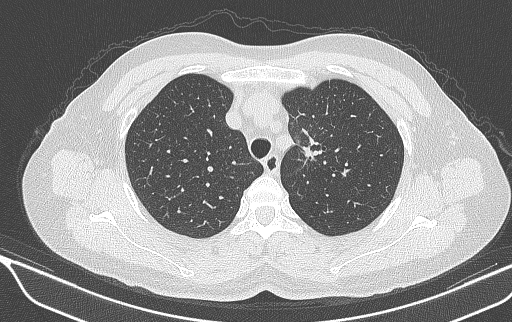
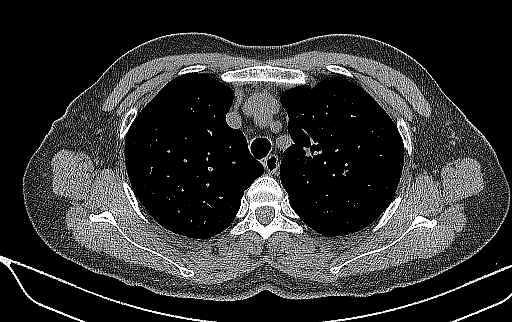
CT of the chest, axial slice through the upper lungs, shown in a lung window and a soft-tissue window.
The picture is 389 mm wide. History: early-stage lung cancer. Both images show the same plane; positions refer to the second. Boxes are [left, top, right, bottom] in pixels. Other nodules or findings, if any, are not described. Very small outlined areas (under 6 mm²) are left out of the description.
- Findings: Lesion in the upper left lung, about 15 x 15 mm in this plane.
- Position: [303, 139, 321, 158].
- Impression: This is the known early-stage lung cancer.